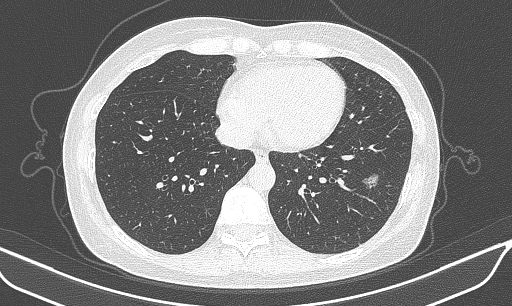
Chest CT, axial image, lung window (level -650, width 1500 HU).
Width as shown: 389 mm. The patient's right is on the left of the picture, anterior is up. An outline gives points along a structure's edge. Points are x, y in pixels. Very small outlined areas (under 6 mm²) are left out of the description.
{"findings": "Nodule within the lower left lung, with aerated lung around it, about 1.4 x 1.0 cm in this plane.", "position": "375,174 378,175 379,177 377,184 373,187 368,188 364,184 363,181 366,177 370,177.", "impression": "Suspicious for primary lung cancer."}